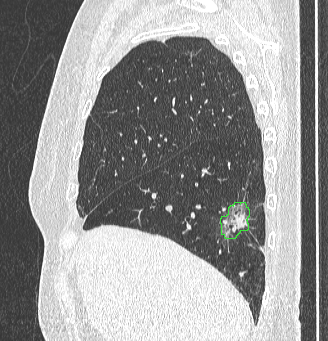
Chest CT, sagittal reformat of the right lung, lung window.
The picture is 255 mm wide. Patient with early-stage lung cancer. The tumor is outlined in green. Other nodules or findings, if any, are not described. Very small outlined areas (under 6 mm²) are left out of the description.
{"findings": "This plane shows a nodule within the lower right lung, with aerated lung around it, toward the back, about 3.1 x 2.2 cm.", "impression": "In keeping with the known early-stage lung cancer."}